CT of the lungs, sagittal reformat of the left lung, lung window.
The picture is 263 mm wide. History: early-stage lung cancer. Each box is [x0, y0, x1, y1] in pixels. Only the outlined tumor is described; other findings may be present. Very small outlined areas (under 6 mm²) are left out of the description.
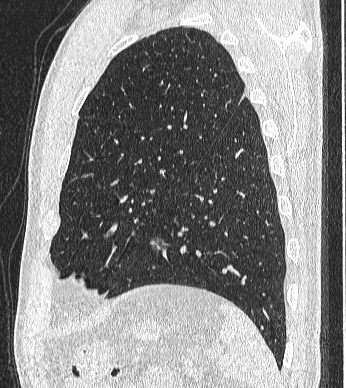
Description: Nodule within the lower left lung, with aerated lung around it, about 16 by 13 mm in this plane. Its bounding box is [152, 237, 168, 253].
Summary: In keeping with the known early-stage lung cancer.